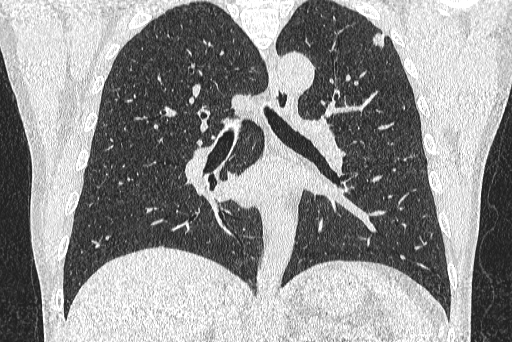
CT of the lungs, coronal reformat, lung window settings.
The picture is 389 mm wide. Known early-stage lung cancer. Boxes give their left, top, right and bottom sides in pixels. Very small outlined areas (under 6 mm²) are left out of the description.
FINDINGS: There is a solid nodule in the upper left lung, measuring about 1.5 x 1.2 cm on this plane. Position: left=373, top=32, right=385, bottom=48.
Conclusion: This is the known early-stage lung cancer.